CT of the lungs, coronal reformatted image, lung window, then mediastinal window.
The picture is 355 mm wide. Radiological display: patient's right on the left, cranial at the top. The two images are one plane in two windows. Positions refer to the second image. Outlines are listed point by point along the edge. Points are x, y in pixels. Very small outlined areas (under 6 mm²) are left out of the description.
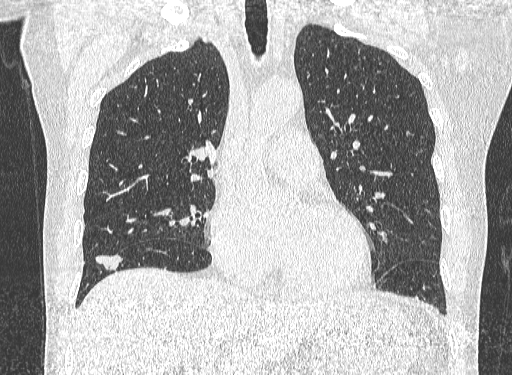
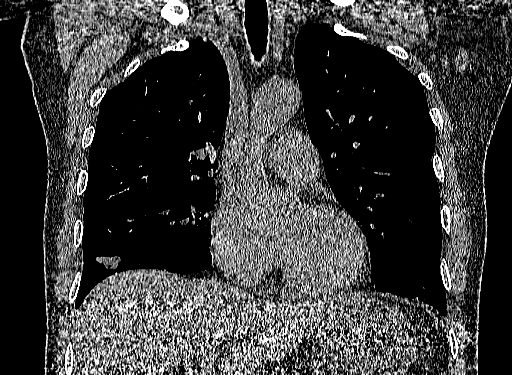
Findings: A solid nodule is seen in the lower right lung; it measures about 18 by 14 mm here. Its edge follows (101, 254) (119, 254) (120, 263) (117, 269) (114, 269) (112, 272) (109, 272) (102, 263) (96, 261) (96, 255).
IMPRESSION: Suspicious for primary lung cancer.